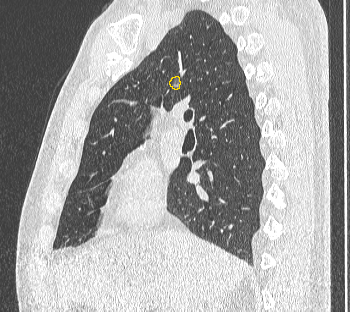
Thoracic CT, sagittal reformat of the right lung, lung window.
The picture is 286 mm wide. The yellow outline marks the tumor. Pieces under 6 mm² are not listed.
Findings: There is a nodule in the right lung, surrounded by aerated lung, measuring about 10 x 8 mm on this plane.
Summary: Primary lung cancer should be considered.